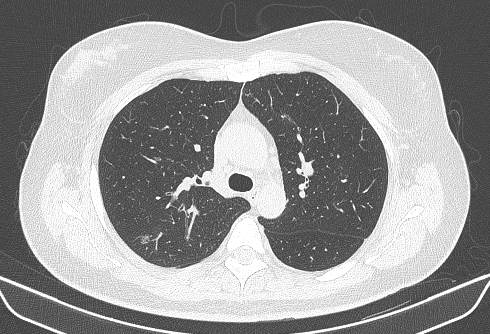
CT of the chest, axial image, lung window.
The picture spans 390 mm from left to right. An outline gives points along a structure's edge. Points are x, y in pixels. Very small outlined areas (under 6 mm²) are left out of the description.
{"findings": "There is a nodule within the right lung, with aerated lung around it, toward the back, measuring about 13 by 11 mm on this slice.", "position": "Its outline runs through 143,233 150,236 152,239 148,246 140,244 137,240.", "impression": "Suspicious for primary lung cancer."}